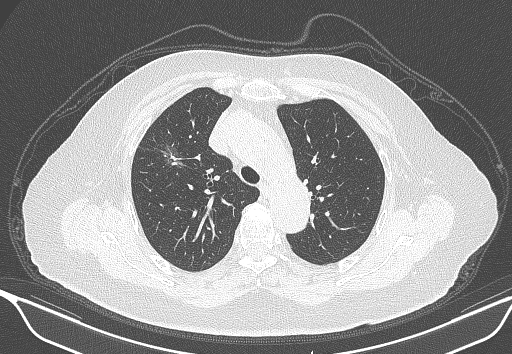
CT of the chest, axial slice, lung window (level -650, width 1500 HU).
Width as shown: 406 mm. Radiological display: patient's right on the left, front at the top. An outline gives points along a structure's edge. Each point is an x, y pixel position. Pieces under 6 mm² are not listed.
FINDINGS: This slice shows a nodule in the upper right lung, surrounded by aerated lung, about 22 x 16 mm. Outline: 168,145 174,148 177,152 178,151 183,152 184,154 183,166 179,168 171,167 164,161 164,159 162,157 163,154 161,151.
IMPRESSION: Concerning for primary lung cancer.